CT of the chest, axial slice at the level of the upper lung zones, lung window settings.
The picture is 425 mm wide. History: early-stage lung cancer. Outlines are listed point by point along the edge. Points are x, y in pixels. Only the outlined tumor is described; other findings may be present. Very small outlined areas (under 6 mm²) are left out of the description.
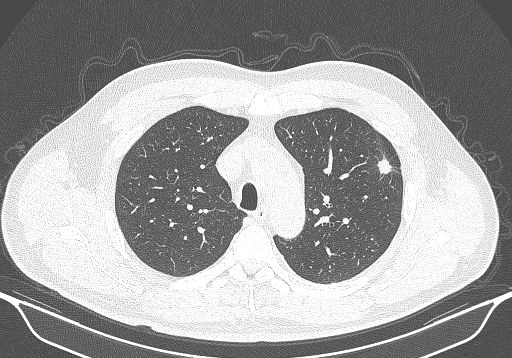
Solid nodule within the upper left lung, with aerated lung around it, about 14 by 14 mm in this plane. Its edge follows (386, 159) (389, 160) (390, 162) (391, 170) (390, 172) (386, 174) (382, 174) (380, 173) (377, 164) (378, 162). This is the known early-stage lung cancer.